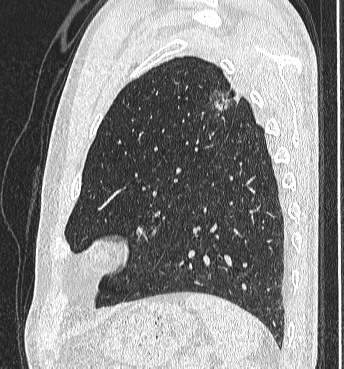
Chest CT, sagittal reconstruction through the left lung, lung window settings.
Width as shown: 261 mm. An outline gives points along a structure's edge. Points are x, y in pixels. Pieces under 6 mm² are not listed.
This plane shows a nodule in the left lung, surrounded by aerated lung, posteriorly, about 25 x 18 mm. Outline: 217,87 222,88 228,87 229,88 228,94 234,96 234,99 232,101 232,106 230,108 227,108 224,111 224,117 217,116 218,108 217,107 214,108 212,103 210,102 210,99 214,94. Concerning for primary lung cancer.